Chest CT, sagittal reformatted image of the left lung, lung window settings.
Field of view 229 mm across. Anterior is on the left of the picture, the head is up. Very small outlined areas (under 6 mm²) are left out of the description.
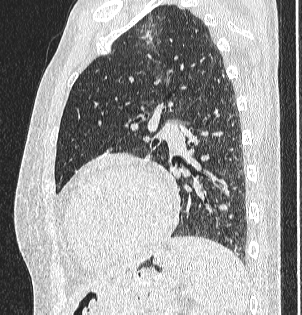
A nodule is seen in the upper left lung; it measures about 3.1 x 2.0 cm here. Suspicious for primary lung cancer.